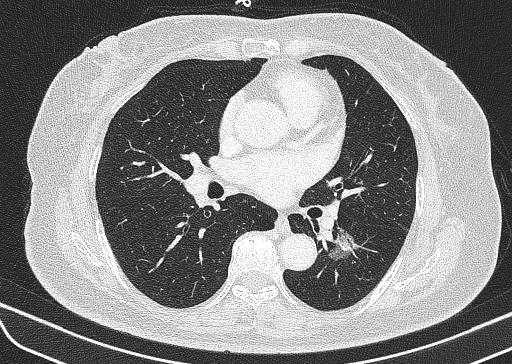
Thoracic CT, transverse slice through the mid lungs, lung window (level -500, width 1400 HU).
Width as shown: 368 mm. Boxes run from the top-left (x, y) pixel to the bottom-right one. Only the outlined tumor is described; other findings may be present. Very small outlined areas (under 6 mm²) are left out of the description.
On this image: There is a nodule in the mid left lung, surrounded by aerated lung, posteriorly, measuring about 24 x 19 mm on this slice. It lies within (328, 230) to (356, 259).
Impression: Suspicious for primary lung cancer.